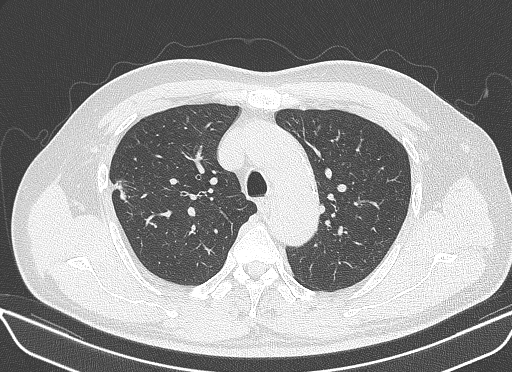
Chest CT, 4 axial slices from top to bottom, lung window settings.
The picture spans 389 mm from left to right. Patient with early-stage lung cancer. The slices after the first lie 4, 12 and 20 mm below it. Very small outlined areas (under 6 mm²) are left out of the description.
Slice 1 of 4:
This slice shows a lesion within the upper right lung, with aerated lung around it, about 20 by 15 mm.
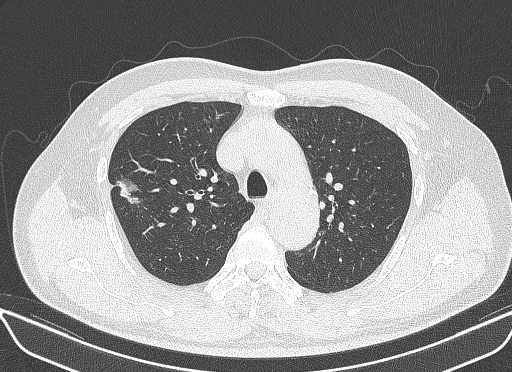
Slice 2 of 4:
At this level it is about 23 by 16 mm.
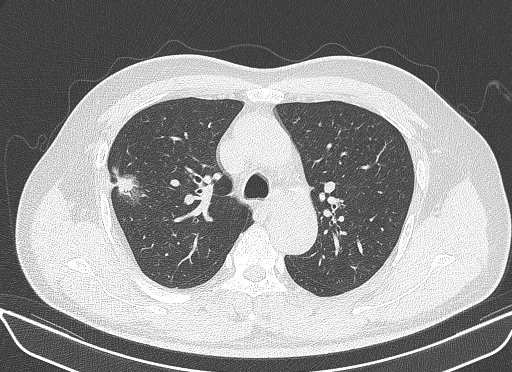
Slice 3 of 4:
A mass is seen within the right lung, with aerated lung around it; it measures about 30 by 20 mm here.
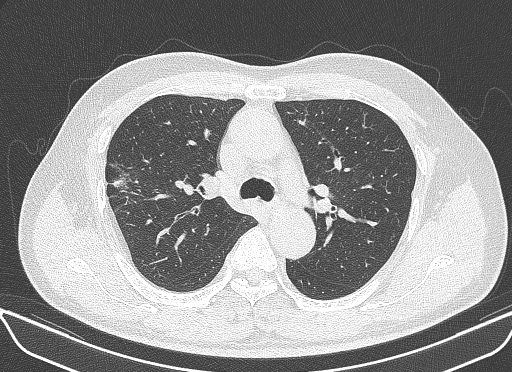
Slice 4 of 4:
It measures about 20 x 12 mm on this slice. This slice lies near the lower end of the tumor.
IMPRESSION: Mass measuring 30 x 20 mm on its widest slice and 27 mm from top to bottom, volume about 6.4 mL. In keeping with the known early-stage lung cancer.